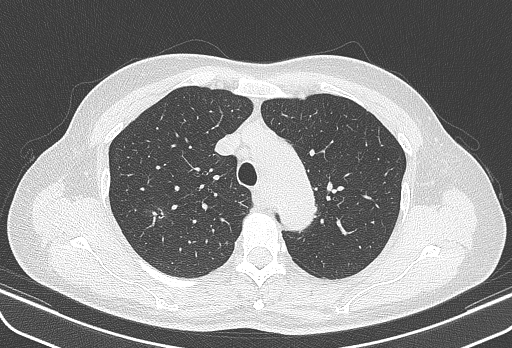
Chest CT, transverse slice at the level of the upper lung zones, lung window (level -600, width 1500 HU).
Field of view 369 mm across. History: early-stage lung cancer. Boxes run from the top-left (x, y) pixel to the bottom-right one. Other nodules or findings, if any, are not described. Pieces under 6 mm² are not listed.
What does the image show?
Two separate areas of tumor are outlined on this slice. The tumor lies within the upper right lung, with aerated lung around it. Part 1 measures about 9 by 3 mm. Part 2 measures about 6 by 3 mm. The tumor is larger on the slices above.
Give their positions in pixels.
Part 1. Location on the image: (154, 208) to (158, 219). Part 2. Its bounding box is (159, 211) to (162, 218).